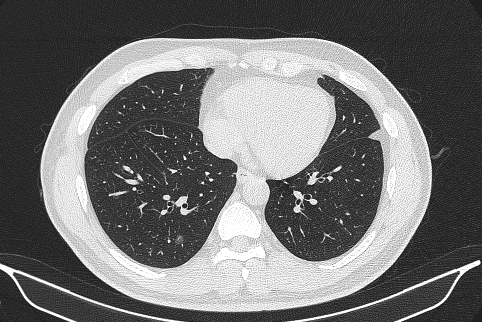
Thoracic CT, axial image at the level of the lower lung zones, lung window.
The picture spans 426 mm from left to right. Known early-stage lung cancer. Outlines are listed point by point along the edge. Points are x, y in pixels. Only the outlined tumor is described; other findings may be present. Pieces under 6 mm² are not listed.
Description: This slice shows a nodule in the lower right lung, surrounded by aerated lung, posteriorly, about 9 x 7 mm. This slice lies near the upper end of the tumor. Its edge follows 178,235 181,235 183,240 182,243 180,244 177,243 176,241.